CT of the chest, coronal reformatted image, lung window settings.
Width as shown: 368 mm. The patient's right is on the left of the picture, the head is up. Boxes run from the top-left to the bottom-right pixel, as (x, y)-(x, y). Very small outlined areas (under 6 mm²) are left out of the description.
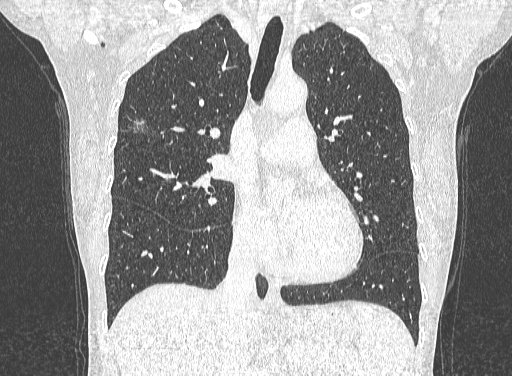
Two separate areas of tumor are outlined on this plane. The tumor lies within the right lung, with aerated lung around it. Part 1 measures about 1.6 x 1.3 cm. Part 2 measures about 4 x 3 mm. Part 1. Location on the image: (131, 118)-(148, 138). Part 2. It lies within (150, 131)-(153, 135). Primary lung cancer should be considered.